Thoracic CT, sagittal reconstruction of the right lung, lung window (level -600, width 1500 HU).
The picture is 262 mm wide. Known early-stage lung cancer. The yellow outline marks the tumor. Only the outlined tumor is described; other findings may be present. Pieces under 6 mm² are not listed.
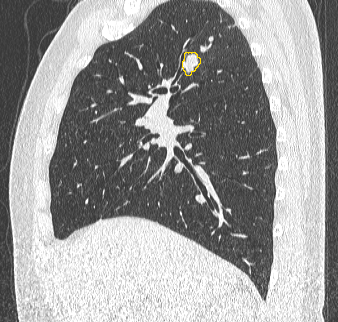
FINDINGS: A nodule is seen within the upper right lung, with aerated lung around it; it measures about 18 by 13 mm here.
IMPRESSION: In keeping with the known early-stage lung cancer.